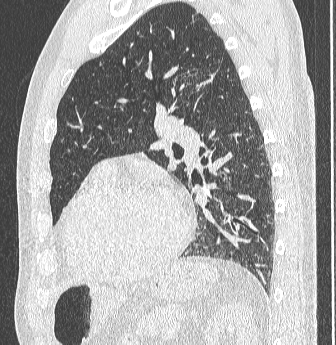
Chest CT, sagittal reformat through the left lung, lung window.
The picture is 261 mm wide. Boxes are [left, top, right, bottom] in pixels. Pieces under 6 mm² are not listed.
Lesion in the upper left lung, surrounded by aerated lung, posteriorly, about 13 by 9 mm in this plane. Only the margin of the tumor lies in this plane. Location on the image: [201, 73, 213, 85].